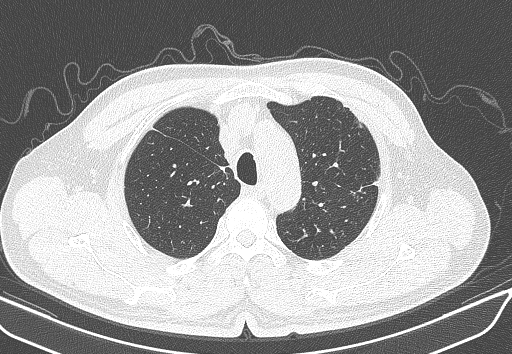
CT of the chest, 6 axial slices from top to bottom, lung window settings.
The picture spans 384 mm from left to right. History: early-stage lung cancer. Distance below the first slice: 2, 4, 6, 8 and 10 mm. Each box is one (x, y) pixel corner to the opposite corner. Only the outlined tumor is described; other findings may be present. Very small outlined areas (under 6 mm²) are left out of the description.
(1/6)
There is a nodule in the upper left lung, anteriorly, measuring about 8 x 5 mm on this slice. This slice lies near the upper end of the tumor. Position: (353, 118) to (360, 127).
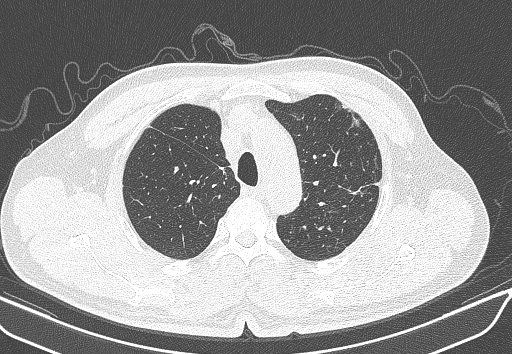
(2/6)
The outlined tumor is cut in two separate parts on this slice. The tumor lies within the upper left lung, toward the front. Part 1 measures about 9 x 8 mm. Part 2 measures about 6 x 4 mm. Part 1. Location on the image: (351, 117) to (361, 128). Part 2. Location on the image: (345, 114) to (352, 120).
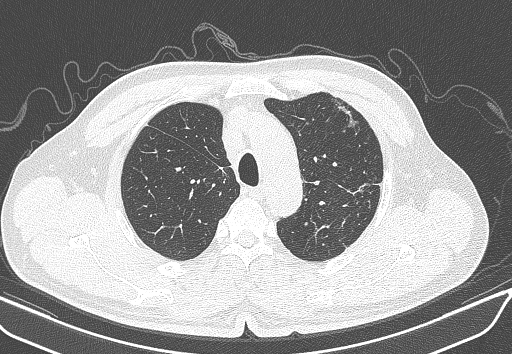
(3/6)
There is a nodule in the upper left lung, surrounded by aerated lung, anteriorly, measuring about 17 x 12 mm on this slice. It lies within (343, 111) to (360, 128).
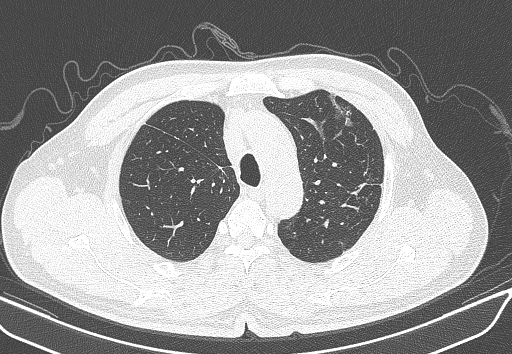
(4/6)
At this level it is about 22 by 14 mm. Its bounding box is (334, 107) to (358, 127).
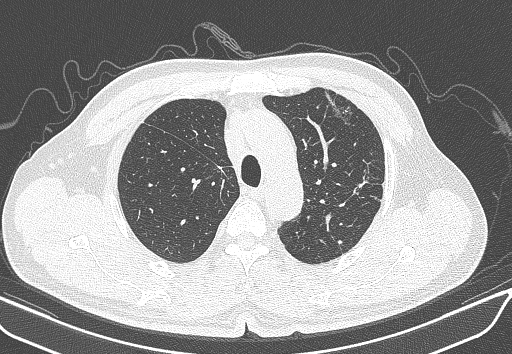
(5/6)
It measures about 1.8 x 1.4 cm on this slice. Its bounding box is (332, 106) to (353, 125).
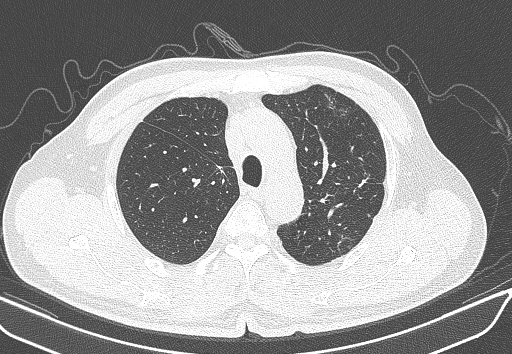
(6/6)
It measures about 16 by 10 mm on this slice. Position: (332, 107) to (352, 118).
Conclusion: Nodule measuring 2.2 x 1.4 cm on its widest slice and 13 mm from top to bottom, volume about 1.4 mL. In keeping with the known early-stage lung cancer.